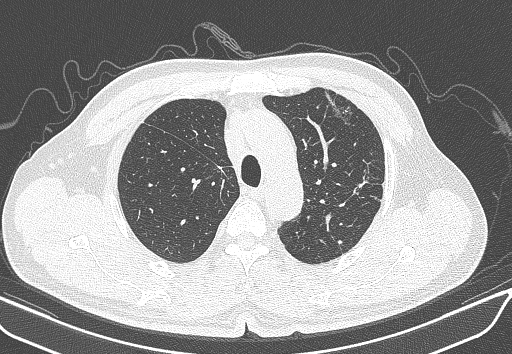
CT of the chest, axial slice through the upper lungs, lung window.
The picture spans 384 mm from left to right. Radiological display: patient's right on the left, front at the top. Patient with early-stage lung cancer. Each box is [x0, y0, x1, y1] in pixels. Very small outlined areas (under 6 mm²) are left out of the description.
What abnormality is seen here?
There is a nodule within the upper left lung, with aerated lung around it, anteriorly, measuring about 18 x 14 mm on this slice. In keeping with the known early-stage lung cancer.
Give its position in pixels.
Its bounding box is [332, 106, 353, 125].